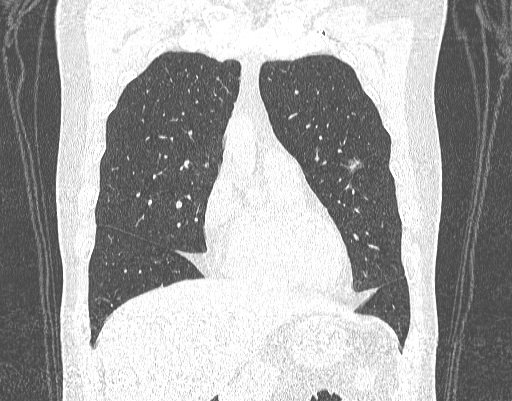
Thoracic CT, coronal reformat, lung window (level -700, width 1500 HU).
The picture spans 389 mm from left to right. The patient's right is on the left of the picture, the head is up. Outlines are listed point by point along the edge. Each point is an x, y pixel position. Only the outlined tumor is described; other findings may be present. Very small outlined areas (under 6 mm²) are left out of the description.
Description: Nodule within the mid left lung, with aerated lung around it, about 1.5 x 1.4 cm in this plane. Outline: (349, 157) (360, 157) (362, 161) (362, 170) (359, 171) (348, 170) (347, 166).
Summary: Suspicious for primary lung cancer.